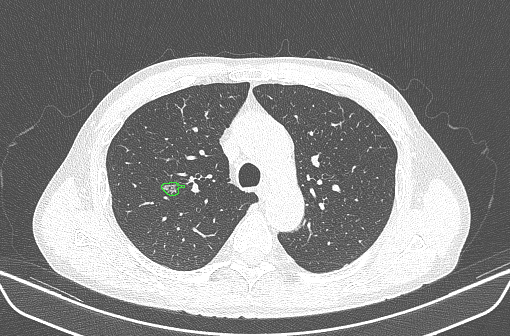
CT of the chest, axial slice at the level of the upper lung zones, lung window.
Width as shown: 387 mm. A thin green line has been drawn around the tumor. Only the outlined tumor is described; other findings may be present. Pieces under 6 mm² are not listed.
A nodule is seen in the upper right lung, surrounded by aerated lung; it measures about 17 x 9 mm here. Concerning for primary lung cancer.